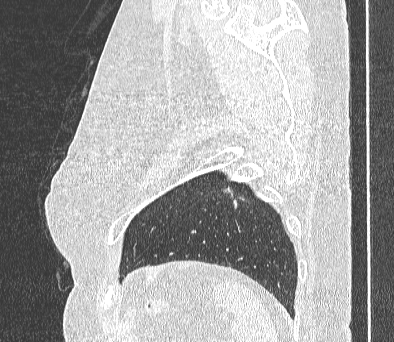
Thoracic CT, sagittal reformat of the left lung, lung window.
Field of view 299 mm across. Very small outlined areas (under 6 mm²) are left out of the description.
Description: A nodule is seen within the left lung, with aerated lung around it; it measures about 20 by 11 mm here.
Conclusion: Suspicious for primary lung cancer.